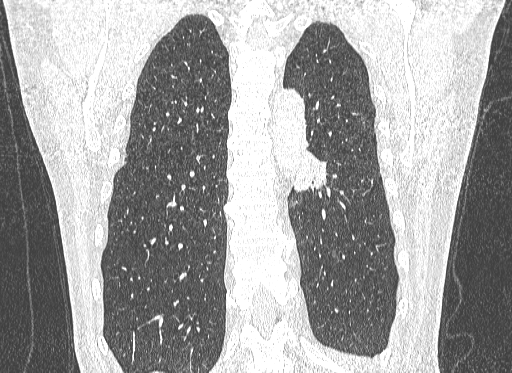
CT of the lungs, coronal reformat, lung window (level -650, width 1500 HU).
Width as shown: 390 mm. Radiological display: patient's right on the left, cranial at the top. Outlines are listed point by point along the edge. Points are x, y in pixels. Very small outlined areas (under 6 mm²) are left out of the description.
A solid mass is seen in the mid left lung; it measures about 3.5 x 2.6 cm here. Its edge follows 306,154 314,155 317,158 323,161 326,161 325,170 327,172 327,175 325,177 325,181 323,184 319,185 318,187 310,188 303,195 298,196 296,195 294,191 293,181 297,177 296,172 299,167 299,161. Concerning for primary lung cancer.